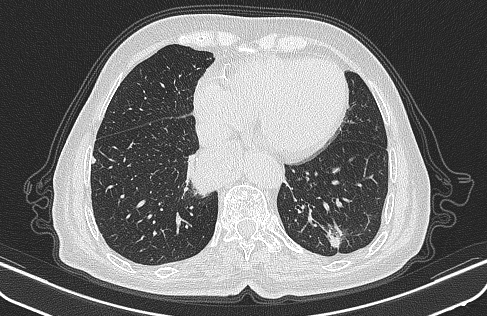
Thoracic CT, axial slice, lung window.
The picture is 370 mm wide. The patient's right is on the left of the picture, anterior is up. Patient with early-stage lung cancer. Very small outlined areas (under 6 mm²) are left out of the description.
Description: A lesion is seen within the lower left lung, with aerated lung around it, posteriorly; it measures about 1.8 x 1.6 cm here.
IMPRESSION: This is the known early-stage lung cancer.